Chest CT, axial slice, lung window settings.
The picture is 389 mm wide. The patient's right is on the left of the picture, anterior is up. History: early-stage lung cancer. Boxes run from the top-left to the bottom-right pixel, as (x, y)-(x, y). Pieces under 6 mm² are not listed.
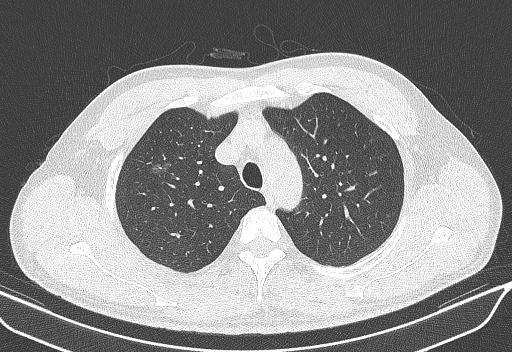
This slice shows a nodule within the upper right lung, with aerated lung around it, about 16 x 12 mm. Location on the image: (152, 163)-(171, 176). This is the known early-stage lung cancer.